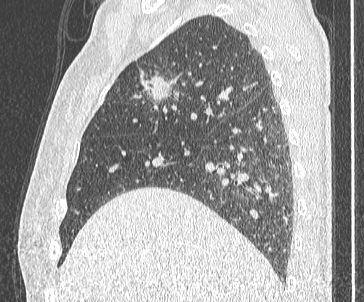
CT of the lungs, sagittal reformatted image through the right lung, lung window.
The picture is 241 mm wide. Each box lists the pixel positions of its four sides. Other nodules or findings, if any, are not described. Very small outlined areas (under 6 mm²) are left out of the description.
This plane shows a lesion within the right lung, with aerated lung around it, about 21 x 15 mm. It lies within left=147, top=77, right=174, bottom=100. Suspicious for primary lung cancer.